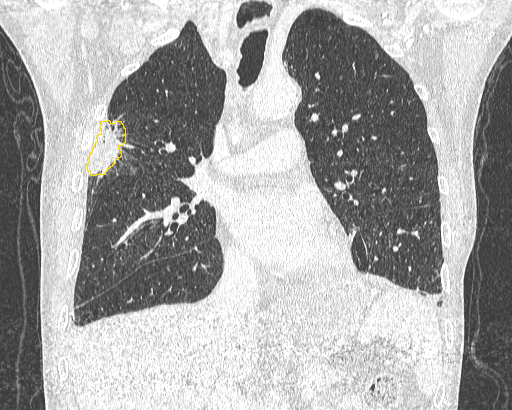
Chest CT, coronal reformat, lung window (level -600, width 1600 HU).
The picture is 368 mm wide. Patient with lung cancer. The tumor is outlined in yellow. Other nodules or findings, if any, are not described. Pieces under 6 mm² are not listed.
FINDINGS: There is a mass within the mid right lung, measuring about 43 x 23 mm on this plane.
Summary: In keeping with the known lung cancer.